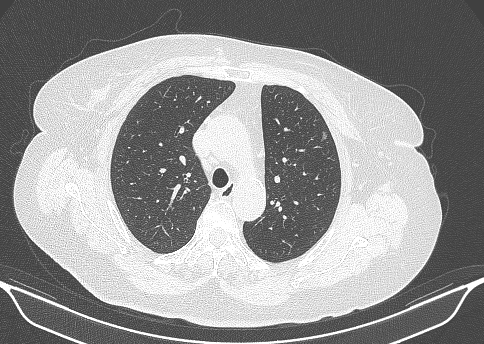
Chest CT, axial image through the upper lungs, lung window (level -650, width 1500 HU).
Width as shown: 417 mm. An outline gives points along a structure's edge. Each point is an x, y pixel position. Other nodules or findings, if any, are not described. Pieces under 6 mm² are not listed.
FINDINGS: Nodule within the upper left lung, with aerated lung around it, about 15 x 13 mm in this plane. Outline: 323,131 326,131 328,133 327,137 328,141 326,147 318,145 319,140 318,139 318,133.
Impression: Concerning for primary lung cancer.